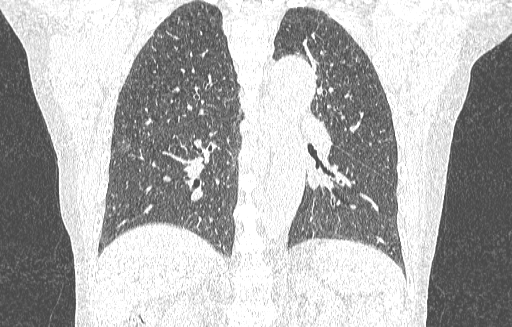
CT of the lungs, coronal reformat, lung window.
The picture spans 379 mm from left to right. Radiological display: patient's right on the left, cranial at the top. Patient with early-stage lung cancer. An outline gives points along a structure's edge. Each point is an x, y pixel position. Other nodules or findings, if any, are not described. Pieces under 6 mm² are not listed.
FINDINGS: There is a nodule within the mid right lung, with aerated lung around it, measuring about 6 x 5 mm on this plane. This plane passes near the tumor's edge. Its edge follows (147, 131) (151, 131) (151, 135) (145, 135) (145, 132).